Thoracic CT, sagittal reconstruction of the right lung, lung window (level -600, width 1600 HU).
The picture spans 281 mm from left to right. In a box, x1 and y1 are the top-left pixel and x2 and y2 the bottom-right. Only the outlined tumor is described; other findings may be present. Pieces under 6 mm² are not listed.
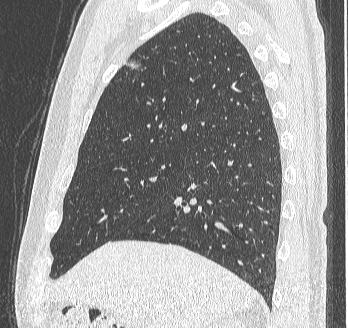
FINDINGS: A nodule is seen in the upper right lung, surrounded by aerated lung, anteriorly; it measures about 12 by 11 mm here. Position: x1=128 y1=61 x2=141 y2=71.
Summary: Suspicious for primary lung cancer.